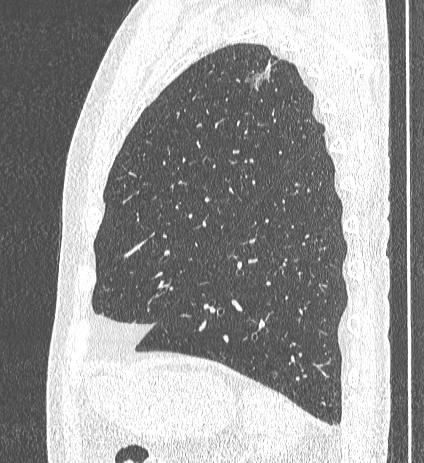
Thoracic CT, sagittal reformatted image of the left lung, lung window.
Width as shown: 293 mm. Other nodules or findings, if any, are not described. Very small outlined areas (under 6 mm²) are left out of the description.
This plane shows a nodule within the upper left lung, with aerated lung around it, about 28 by 16 mm. Suspicious for primary lung cancer.